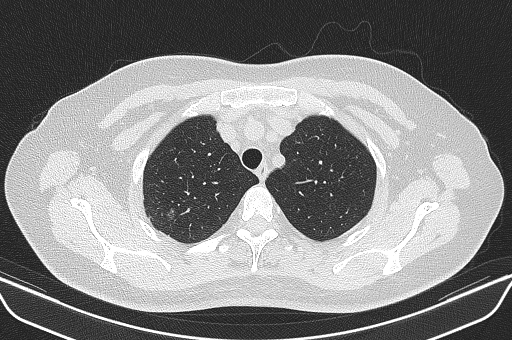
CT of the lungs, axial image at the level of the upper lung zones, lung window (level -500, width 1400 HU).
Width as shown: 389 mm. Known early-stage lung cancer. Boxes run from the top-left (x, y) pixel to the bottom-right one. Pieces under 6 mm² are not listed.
A nodule is seen within the upper right lung, with aerated lung around it, toward the back; it measures about 5 by 3 mm here. This slice lies near the upper end of the tumor. It lies within (168, 213) to (171, 218).